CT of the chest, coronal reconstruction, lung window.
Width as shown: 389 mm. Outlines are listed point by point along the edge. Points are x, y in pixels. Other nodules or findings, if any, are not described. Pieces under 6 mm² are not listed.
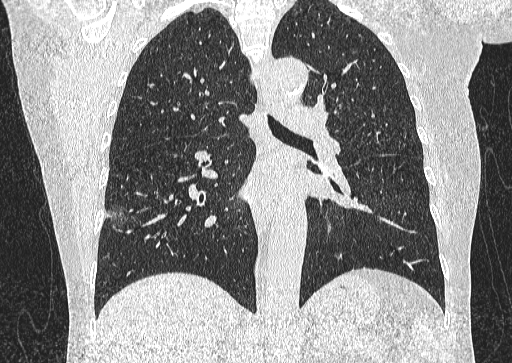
On this image: Nodule within the lower right lung, about 2.2 x 1.8 cm in this plane. Its outline runs through 110,205 111,207 112,205 126,205 128,209 128,215 126,219 124,220 123,225 121,225 120,227 113,227 112,225 111,227 109,227 106,223 108,212 107,208.
Summary: Concerning for primary lung cancer.